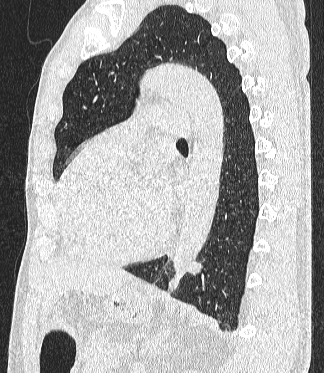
Chest CT, sagittal reconstruction of the left lung, lung window (level -500, width 1400 HU).
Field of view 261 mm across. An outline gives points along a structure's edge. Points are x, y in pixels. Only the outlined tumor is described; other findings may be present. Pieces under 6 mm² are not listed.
Findings: This plane shows a solid nodule within the lower left lung, about 1.6 x 1.3 cm. Outline: (191, 260) (195, 262) (202, 263) (202, 271) (199, 272) (198, 274) (191, 274) (190, 272) (187, 272) (185, 270) (186, 263).
Summary: Concerning for primary lung cancer.